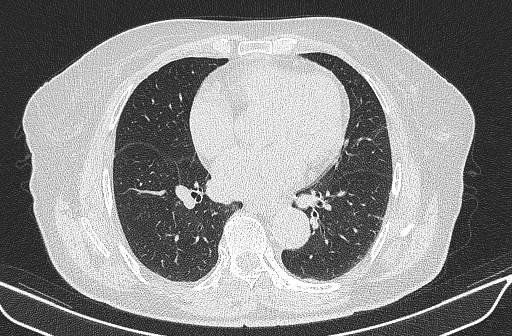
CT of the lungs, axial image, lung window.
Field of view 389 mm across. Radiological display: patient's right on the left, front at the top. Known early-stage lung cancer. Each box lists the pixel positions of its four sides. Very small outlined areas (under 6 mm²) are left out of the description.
A nodule is seen within the right lung, with aerated lung around it, toward the back; it measures about 8 by 8 mm here. Location on the image: left=163, top=230, right=172, bottom=239. In keeping with the known early-stage lung cancer.